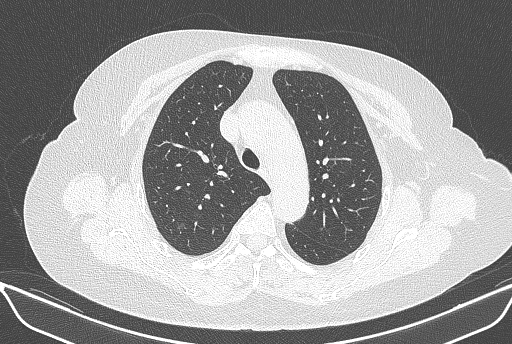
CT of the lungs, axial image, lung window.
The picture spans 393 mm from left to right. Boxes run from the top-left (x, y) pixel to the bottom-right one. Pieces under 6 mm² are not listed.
- Findings: Nodule within the upper right lung, with aerated lung around it, toward the back, about 9 x 7 mm in this plane.
- Position: (176, 221) to (184, 228).
- Impression: Primary lung cancer should be considered.